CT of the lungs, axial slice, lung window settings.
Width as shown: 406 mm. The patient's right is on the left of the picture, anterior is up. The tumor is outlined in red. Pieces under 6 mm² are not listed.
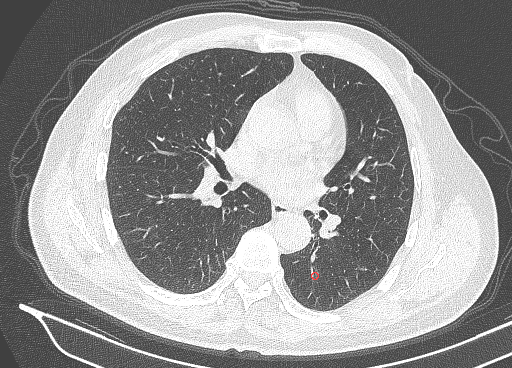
- Findings: There is a nodule within the left lung, with aerated lung around it, posteriorly, measuring about 5 by 5 mm on this slice. The tumor is larger on the slices above.